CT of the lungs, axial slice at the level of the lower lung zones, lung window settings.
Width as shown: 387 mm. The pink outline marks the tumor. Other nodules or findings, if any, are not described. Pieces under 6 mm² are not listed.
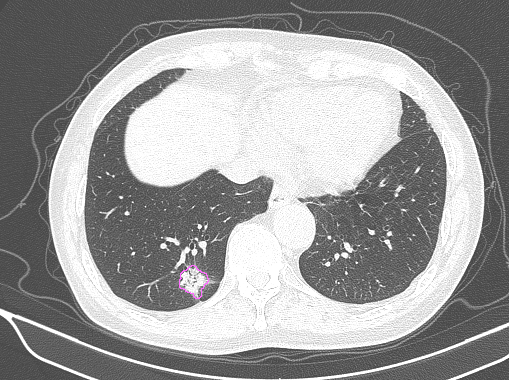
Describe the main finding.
This slice shows a nodule in the lower right lung, surrounded by aerated lung, toward the back, about 25 x 22 mm. Suspicious for primary lung cancer.